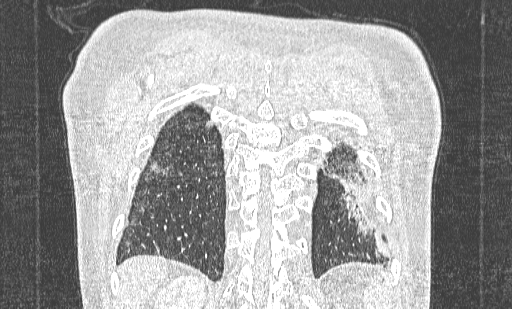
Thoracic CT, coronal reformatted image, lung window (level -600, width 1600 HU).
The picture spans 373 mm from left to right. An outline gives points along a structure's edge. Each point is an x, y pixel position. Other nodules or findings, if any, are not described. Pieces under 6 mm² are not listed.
{"findings": "Mass in the lower left lung, about 38 by 23 mm in this plane.", "position": "Its outline runs through (351, 185) (359, 185) (368, 195) (368, 198) (370, 200) (375, 199) (378, 202) (378, 206) (375, 209) (375, 223) (371, 226) (370, 232) (368, 232) (367, 234) (359, 230) (357, 227) (357, 221) (353, 220) (351, 217) (351, 210) (347, 202) (347, 189).", "impression": "Primary lung cancer should be considered."}